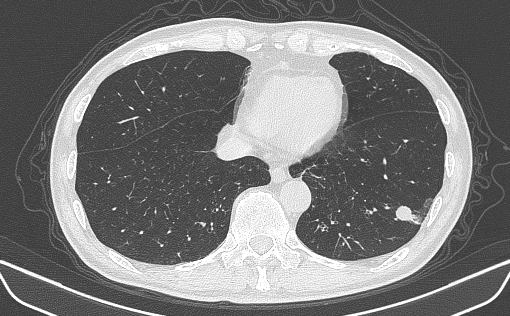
CT of the chest, axial slice through the lower lungs, lung window settings.
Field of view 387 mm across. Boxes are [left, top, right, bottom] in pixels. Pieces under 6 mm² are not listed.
FINDINGS: Nodule in the lower left lung, surrounded by aerated lung, toward the back, about 22 by 12 mm in this plane. It lies within [396, 205, 422, 224].
Summary: Concerning for primary lung cancer.